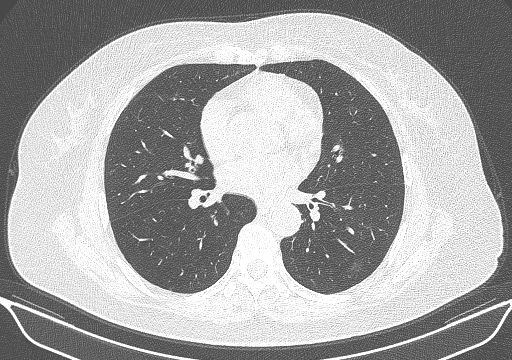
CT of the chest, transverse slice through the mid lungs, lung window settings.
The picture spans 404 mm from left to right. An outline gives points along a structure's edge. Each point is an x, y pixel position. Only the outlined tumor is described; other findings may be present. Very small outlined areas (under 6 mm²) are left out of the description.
FINDINGS: This slice shows a ground-glass nodule within the mid left lung, with aerated lung around it, posteriorly, about 18 by 15 mm. Its edge follows 355,261 361,261 362,263 364,263 363,265 364,276 361,279 356,278 350,279 351,277 349,275 350,272 352,271 349,268 351,264 353,264.
Conclusion: Concerning for primary lung cancer.